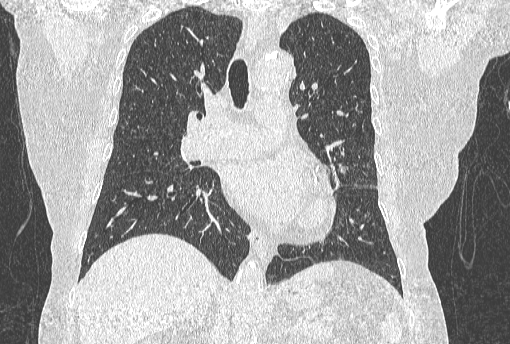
CT of the lungs, coronal reconstruction, lung window settings.
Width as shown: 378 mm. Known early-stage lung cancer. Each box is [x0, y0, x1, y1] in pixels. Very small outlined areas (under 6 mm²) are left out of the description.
A nodule is seen in the mid left lung, surrounded by aerated lung; it measures about 5 by 5 mm here. This plane passes near the tumor's edge. Its bounding box is [339, 149, 344, 154].